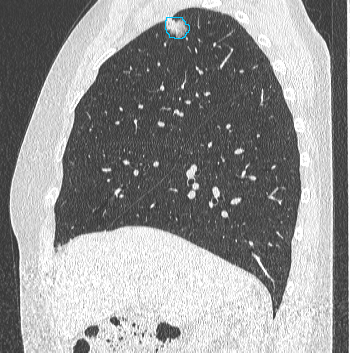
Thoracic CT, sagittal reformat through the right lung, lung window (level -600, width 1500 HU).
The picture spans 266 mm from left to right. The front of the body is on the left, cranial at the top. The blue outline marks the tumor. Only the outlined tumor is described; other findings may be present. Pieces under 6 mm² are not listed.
Description: A solid nodule is seen within the upper right lung; it measures about 19 x 16 mm here.
Conclusion: Primary lung cancer should be considered.